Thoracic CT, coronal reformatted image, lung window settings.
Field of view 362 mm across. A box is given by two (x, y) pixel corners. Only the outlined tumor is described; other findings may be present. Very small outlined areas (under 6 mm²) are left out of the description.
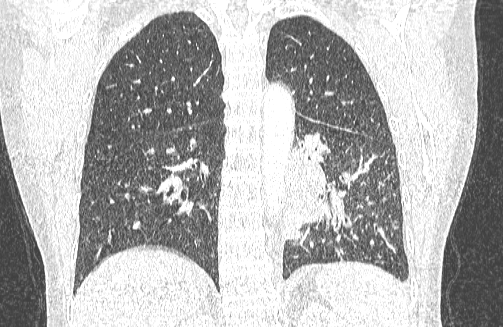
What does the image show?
This plane shows a solid mass within the lower left lung, about 60 x 35 mm. Primary lung cancer should be considered.
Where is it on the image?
It lies within (280, 149)-(324, 229).